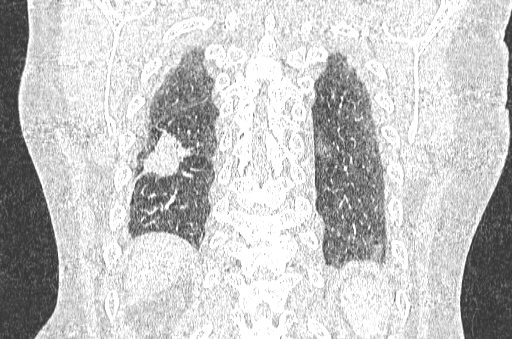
CT of the lungs, coronal reformat, lung window settings.
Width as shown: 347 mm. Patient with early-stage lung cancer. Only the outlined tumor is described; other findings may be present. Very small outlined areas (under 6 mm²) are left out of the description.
This plane shows a solid mass in the right lung, surrounded by aerated lung, about 3.7 x 3.0 cm. This is the known early-stage lung cancer.